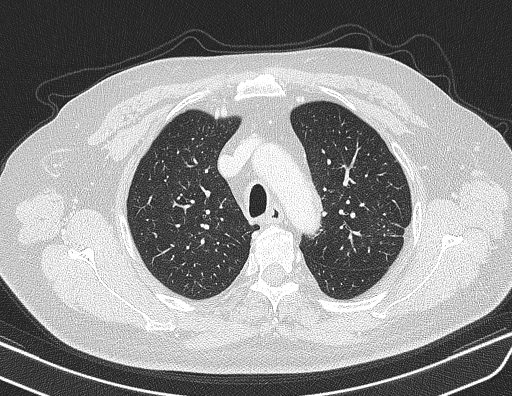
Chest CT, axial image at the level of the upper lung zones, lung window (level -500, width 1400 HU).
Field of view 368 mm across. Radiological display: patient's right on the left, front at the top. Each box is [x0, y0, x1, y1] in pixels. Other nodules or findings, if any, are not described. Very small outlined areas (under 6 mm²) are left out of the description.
This slice shows a nodule in the upper left lung, surrounded by aerated lung, about 10 by 5 mm. This slice lies near the upper end of the tumor. It lies within [383, 229, 394, 235].